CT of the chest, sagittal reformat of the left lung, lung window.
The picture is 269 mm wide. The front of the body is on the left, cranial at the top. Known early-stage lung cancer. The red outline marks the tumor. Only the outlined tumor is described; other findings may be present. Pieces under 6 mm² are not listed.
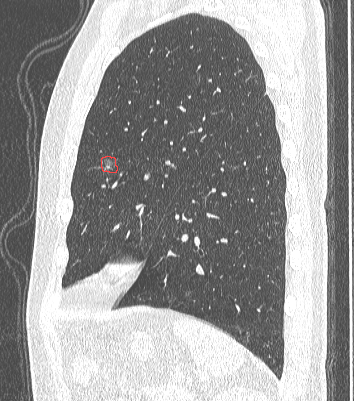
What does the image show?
There is a nodule within the mid left lung, with aerated lung around it, anteriorly, measuring about 14 by 12 mm on this plane. In keeping with the known early-stage lung cancer.